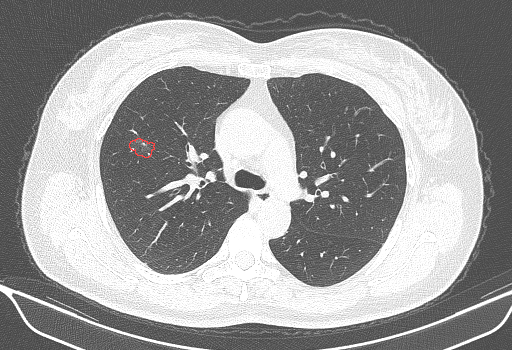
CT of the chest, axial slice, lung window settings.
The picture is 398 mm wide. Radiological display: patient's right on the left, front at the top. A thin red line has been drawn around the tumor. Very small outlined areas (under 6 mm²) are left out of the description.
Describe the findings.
A nodule is seen within the right lung, with aerated lung around it; it measures about 19 by 13 mm here. Suspicious for primary lung cancer.